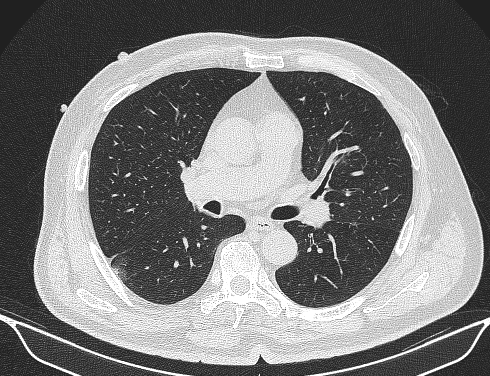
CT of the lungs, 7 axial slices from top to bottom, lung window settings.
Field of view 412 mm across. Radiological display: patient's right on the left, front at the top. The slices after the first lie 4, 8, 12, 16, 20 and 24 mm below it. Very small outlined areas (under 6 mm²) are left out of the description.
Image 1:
A lesion is seen within the mid right lung, posteriorly; it measures about 16 x 8 mm here. The tumor is larger on the slices below.
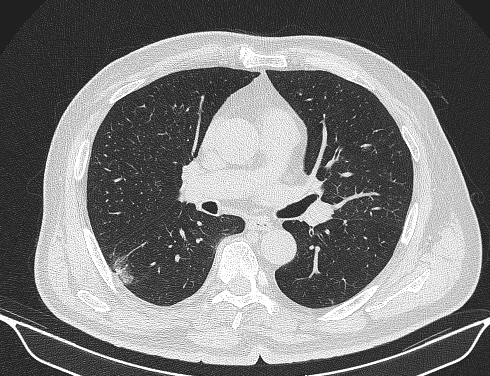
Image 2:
At this level it is about 2.8 x 1.8 cm.
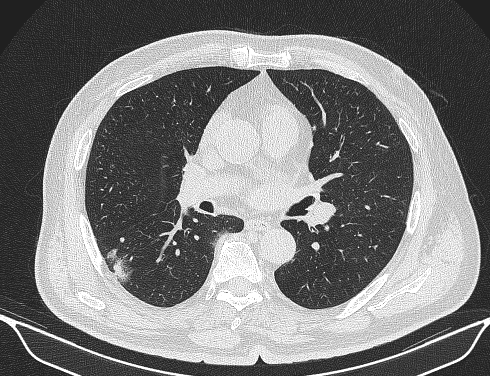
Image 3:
The mass measures about 3.2 x 2.2 cm here.
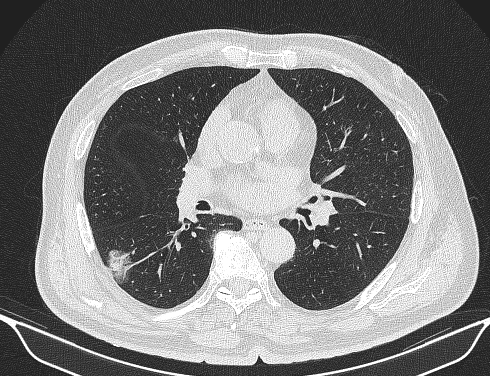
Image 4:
It measures about 3.1 x 2.4 cm on this slice.
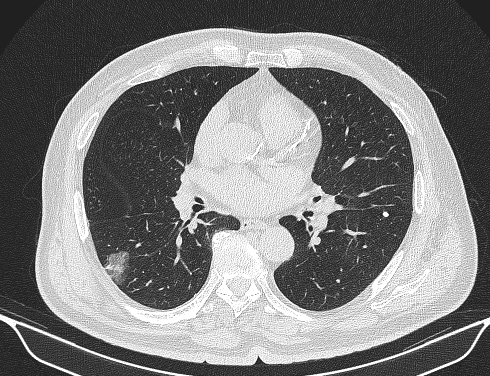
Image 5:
The lesion measures about 28 x 21 mm here.
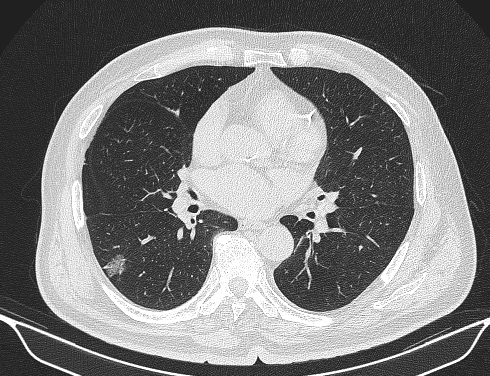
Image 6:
This slice shows a lesion in the mid right lung, toward the back, about 24 x 18 mm.
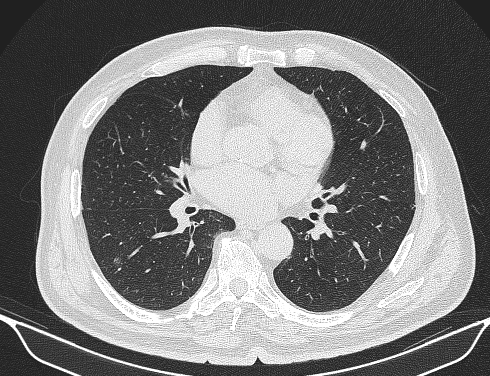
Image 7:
Lesion in the right lung, surrounded by aerated lung, posteriorly, about 17 by 14 mm in this plane. The tumor is larger on the slices above.
Summary: Mass measuring 3.1 x 2.4 cm on its widest slice and 27 mm from top to bottom, volume about 8.4 mL. Concerning for primary lung cancer.